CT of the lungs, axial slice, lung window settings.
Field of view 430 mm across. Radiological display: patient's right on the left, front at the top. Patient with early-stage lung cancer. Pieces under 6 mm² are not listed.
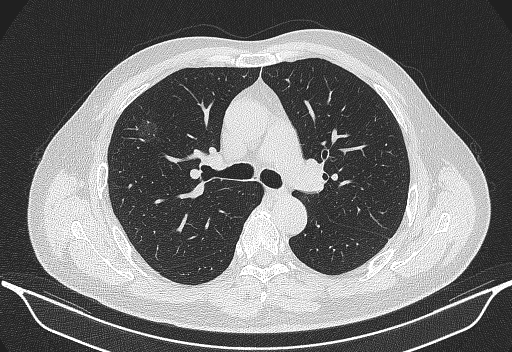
There is a lesion within the right lung, with aerated lung around it, measuring about 2.5 x 1.7 cm on this slice. This is the known early-stage lung cancer.